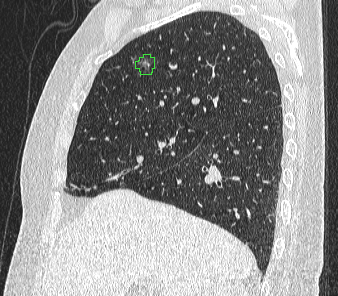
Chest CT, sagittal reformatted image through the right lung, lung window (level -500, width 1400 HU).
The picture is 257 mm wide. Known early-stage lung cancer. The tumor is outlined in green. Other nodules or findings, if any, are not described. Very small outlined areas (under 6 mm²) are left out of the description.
On this image: This plane shows a nodule within the upper right lung, with aerated lung around it, anteriorly, about 16 by 14 mm.
Impression: This is the known early-stage lung cancer.